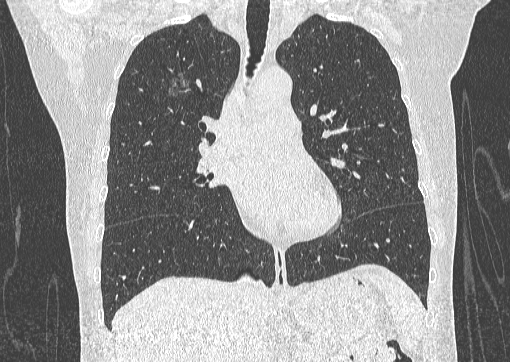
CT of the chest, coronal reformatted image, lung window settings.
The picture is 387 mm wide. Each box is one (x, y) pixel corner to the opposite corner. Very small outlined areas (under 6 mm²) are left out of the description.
On this image: This plane shows a nodule in the upper right lung, surrounded by aerated lung, about 2.2 x 2.1 cm. Position: (163, 71) to (190, 96).
Impression: Concerning for primary lung cancer.